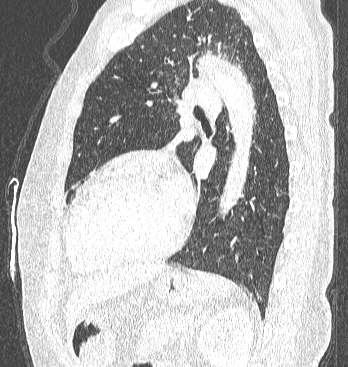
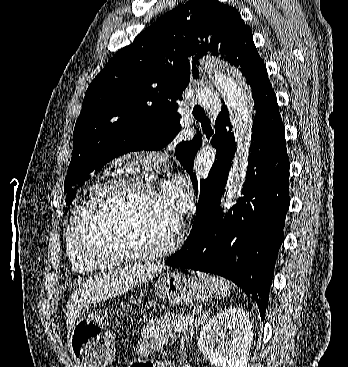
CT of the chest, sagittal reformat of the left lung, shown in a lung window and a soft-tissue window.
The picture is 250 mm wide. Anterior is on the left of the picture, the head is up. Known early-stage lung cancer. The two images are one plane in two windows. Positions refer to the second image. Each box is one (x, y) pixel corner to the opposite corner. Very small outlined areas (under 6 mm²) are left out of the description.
Description: The outlined tumor is cut in two separate parts on this plane. The tumor lies in the upper left lung. Part 1 measures about 1.8 x 1.0 cm. Part 2 measures about 4 by 3 mm. This plane passes near the tumor's edge. Part 1. Position: (182, 75) to (199, 96). Part 2. Its bounding box is (206, 58) to (208, 62).